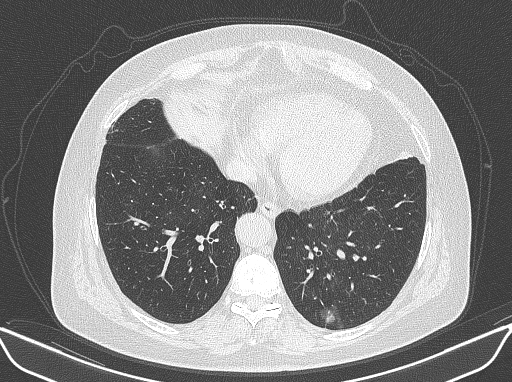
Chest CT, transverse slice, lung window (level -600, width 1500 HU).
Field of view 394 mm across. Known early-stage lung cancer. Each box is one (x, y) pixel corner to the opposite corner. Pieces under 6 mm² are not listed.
Description: This slice shows a nodule within the lower left lung, with aerated lung around it, posteriorly, about 1.5 x 1.3 cm. Its bounding box is (320, 306) to (337, 323).
Impression: In keeping with the known early-stage lung cancer.